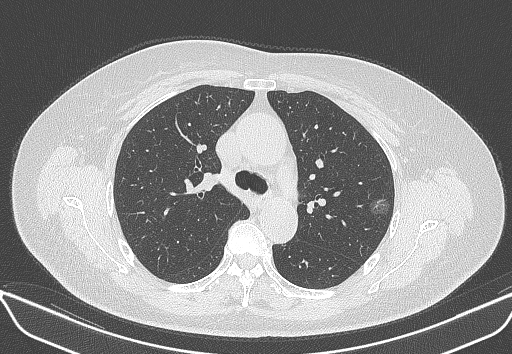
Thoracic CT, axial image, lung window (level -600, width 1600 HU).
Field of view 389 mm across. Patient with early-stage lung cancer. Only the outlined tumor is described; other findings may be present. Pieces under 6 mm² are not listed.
Nodule in the left lung, surrounded by aerated lung, about 15 x 13 mm in this plane. This is the known early-stage lung cancer.